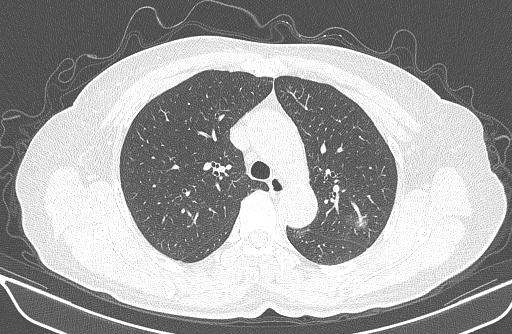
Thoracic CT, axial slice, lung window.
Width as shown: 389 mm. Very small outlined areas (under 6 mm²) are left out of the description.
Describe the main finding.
This slice shows a nodule in the left lung, surrounded by aerated lung, toward the back, about 17 x 16 mm. Concerning for primary lung cancer.